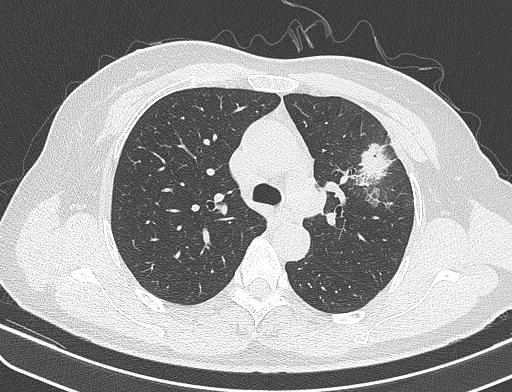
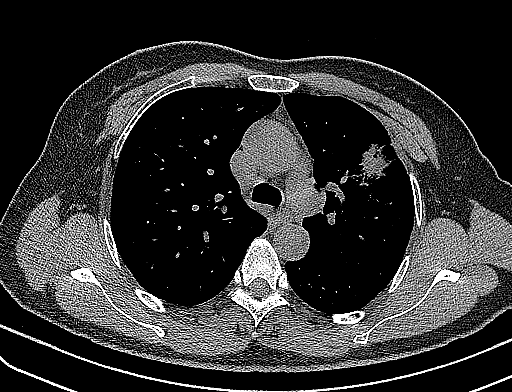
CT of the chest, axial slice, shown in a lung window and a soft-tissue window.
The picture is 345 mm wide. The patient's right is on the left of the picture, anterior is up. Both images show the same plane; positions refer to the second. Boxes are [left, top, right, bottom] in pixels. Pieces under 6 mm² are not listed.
Findings: There is a solid mass within the left lung, with aerated lung around it, measuring about 31 by 23 mm on this slice. It lies within [354, 143, 391, 187].
Summary: Primary lung cancer should be considered.